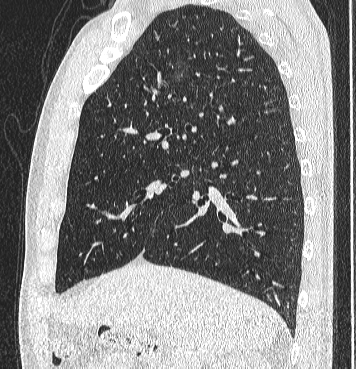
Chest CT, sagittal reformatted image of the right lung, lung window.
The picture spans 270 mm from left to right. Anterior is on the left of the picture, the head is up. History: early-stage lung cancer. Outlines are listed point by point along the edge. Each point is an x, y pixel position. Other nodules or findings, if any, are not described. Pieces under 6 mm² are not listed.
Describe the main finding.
There is a ground-glass nodule in the upper right lung, surrounded by aerated lung, measuring about 19 x 14 mm on this plane. In keeping with the known early-stage lung cancer.
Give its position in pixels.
Outline: 175,59 176,61 181,59 184,75 183,79 178,79 176,82 173,81 173,72 170,66 170,63 174,61.